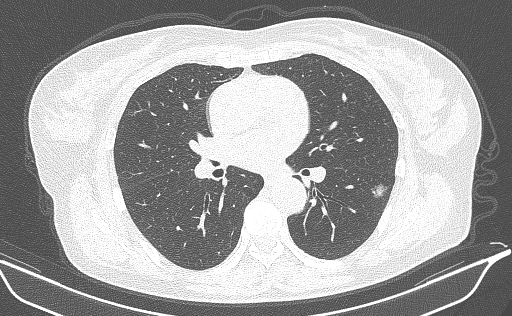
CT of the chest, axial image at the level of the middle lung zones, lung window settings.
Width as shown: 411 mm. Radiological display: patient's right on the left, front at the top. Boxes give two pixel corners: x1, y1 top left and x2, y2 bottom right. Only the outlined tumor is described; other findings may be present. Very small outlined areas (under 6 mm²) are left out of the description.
- Findings: There is a nodule within the mid left lung, with aerated lung around it, measuring about 12 x 11 mm on this slice.
- Position: Its bounding box is x1=371 y1=185 x2=383 y2=199.
- Impression: Suspicious for primary lung cancer.